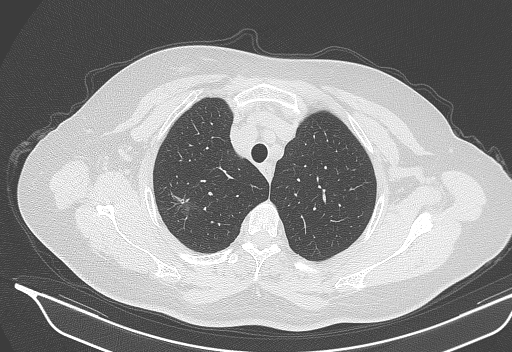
Chest CT, transverse slice at the level of the upper lung zones, lung window.
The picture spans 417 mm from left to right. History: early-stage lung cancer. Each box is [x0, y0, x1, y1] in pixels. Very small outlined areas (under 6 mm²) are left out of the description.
{"findings": "This slice shows a lesion within the upper right lung, with aerated lung around it, about 25 by 19 mm.", "position": "[170, 193, 200, 215].", "impression": "In keeping with the known early-stage lung cancer."}